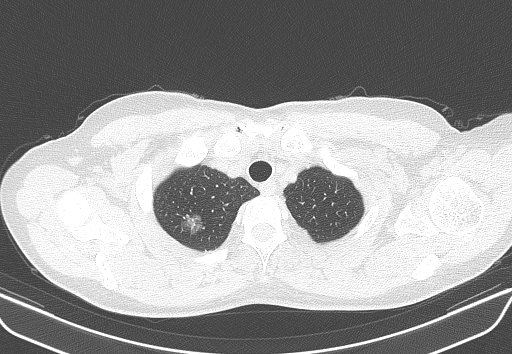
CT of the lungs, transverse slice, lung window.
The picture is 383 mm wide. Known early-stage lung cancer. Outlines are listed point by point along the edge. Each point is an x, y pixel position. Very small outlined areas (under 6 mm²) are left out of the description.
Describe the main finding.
There is a nodule within the upper right lung, with aerated lung around it, measuring about 2.0 x 1.6 cm on this slice. In keeping with the known early-stage lung cancer.
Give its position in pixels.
Its edge follows (185, 214) (198, 215) (204, 221) (201, 225) (204, 229) (202, 231) (200, 230) (195, 235) (188, 233) (181, 225) (182, 222) (184, 221) (182, 217).